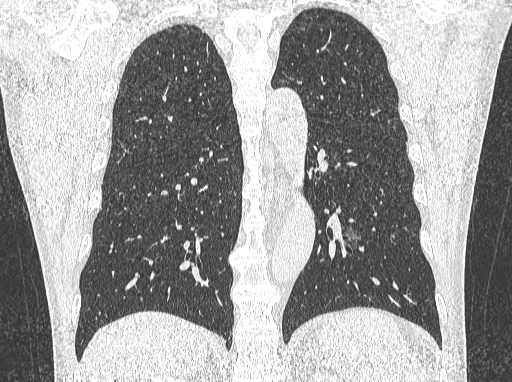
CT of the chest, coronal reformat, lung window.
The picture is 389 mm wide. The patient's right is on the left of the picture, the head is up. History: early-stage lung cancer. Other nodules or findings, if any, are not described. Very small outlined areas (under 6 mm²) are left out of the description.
Findings: This plane shows a nodule in the lower left lung, surrounded by aerated lung, about 16 x 14 mm.
IMPRESSION: This is the known early-stage lung cancer.